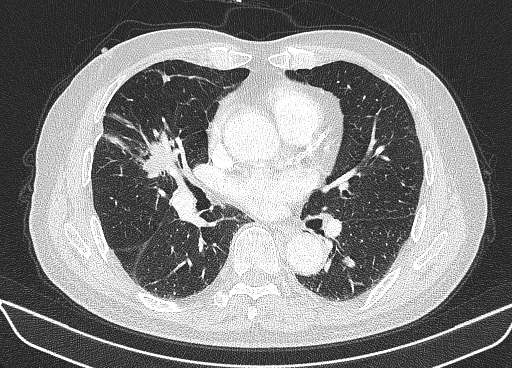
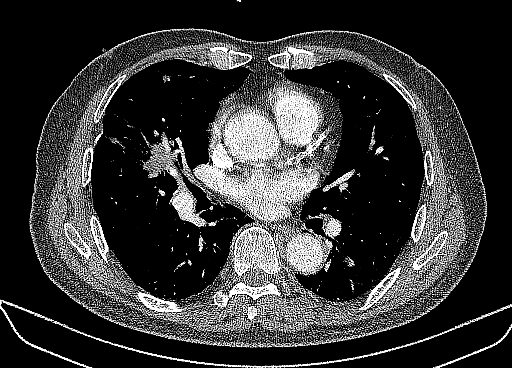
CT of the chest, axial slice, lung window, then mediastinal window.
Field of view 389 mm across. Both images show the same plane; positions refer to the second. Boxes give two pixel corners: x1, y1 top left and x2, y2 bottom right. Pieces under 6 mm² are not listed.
On this image: Two separate areas of tumor are outlined on this slice. The tumor lies within the right lung. Part 1 measures about 37 by 30 mm. Part 2 measures about 5 by 5 mm. The largest has a median attenuation of about 35 HU. Part 1. Position: x1=143 y1=130 x2=178 y2=176. Part 2. Location on the image: x1=148 y1=140 x2=151 y2=145.
IMPRESSION: Concerning for primary lung cancer.